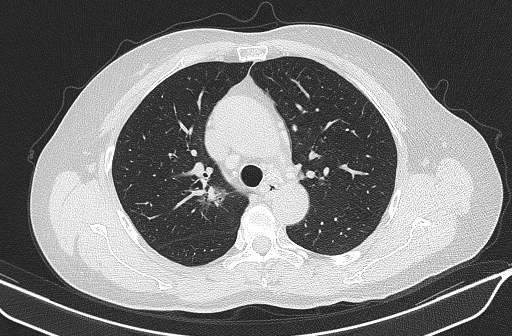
Thoracic CT, axial image, lung window settings.
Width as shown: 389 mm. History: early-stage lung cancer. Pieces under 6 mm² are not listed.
Nodule in the right lung, about 24 by 19 mm in this plane. This is the known early-stage lung cancer.